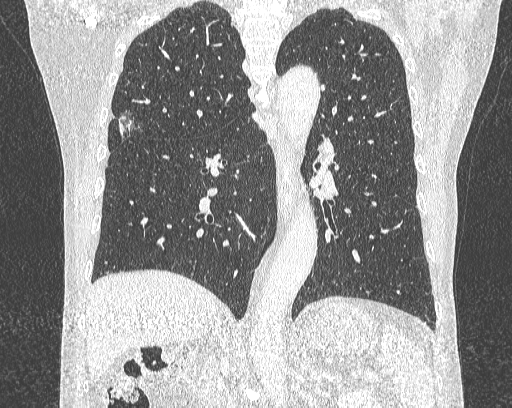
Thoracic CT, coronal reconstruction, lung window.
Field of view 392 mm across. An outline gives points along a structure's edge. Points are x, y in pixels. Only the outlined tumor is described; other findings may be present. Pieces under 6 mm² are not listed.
On this image: A nodule is seen in the mid right lung, surrounded by aerated lung; it measures about 17 x 14 mm here. Outline: 121,114 126,114 128,118 134,119 134,126 132,132 125,132 124,130 121,130 120,126.
Summary: Primary lung cancer should be considered.